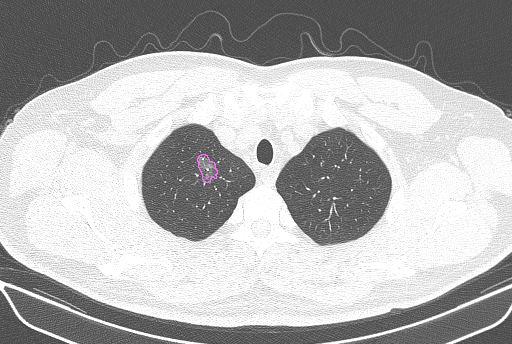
Chest CT, transverse slice at the level of the upper lung zones, lung window settings.
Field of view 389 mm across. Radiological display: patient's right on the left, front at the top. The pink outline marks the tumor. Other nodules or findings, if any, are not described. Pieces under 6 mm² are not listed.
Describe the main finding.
This slice shows a nodule in the upper right lung, surrounded by aerated lung, about 21 by 13 mm. Suspicious for primary lung cancer.